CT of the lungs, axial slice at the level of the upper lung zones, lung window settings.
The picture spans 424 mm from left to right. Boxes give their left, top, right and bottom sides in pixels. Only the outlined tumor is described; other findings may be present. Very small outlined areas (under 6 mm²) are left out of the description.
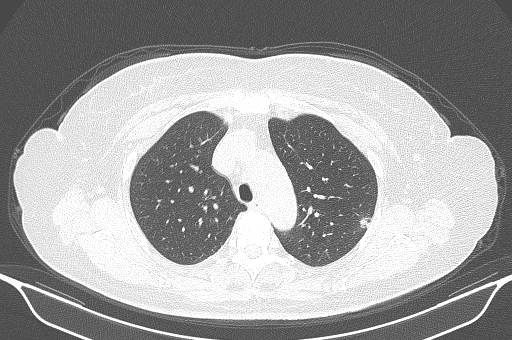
- Findings: Solid nodule in the upper left lung, posteriorly, about 11 by 11 mm in this plane.
- Position: left=359, top=217, right=370, bottom=228.
- Impression: Primary lung cancer should be considered.